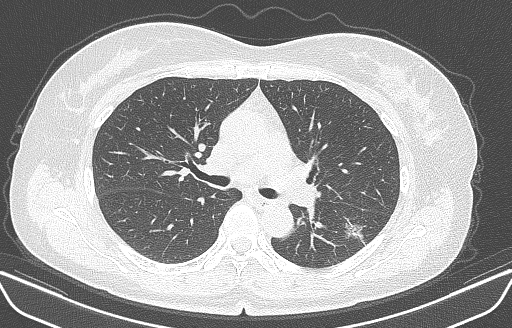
CT of the chest, transverse slice, lung window settings.
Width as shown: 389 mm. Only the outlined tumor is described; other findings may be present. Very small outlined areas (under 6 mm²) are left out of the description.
On this image: This slice shows a nodule within the mid left lung, with aerated lung around it, posteriorly, about 1.7 x 1.6 cm.
Conclusion: Primary lung cancer should be considered.